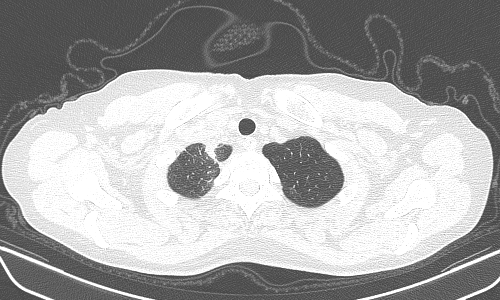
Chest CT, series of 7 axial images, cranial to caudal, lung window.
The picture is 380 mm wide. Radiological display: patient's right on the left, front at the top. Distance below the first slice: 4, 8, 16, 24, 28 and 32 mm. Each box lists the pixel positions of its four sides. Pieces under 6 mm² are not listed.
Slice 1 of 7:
Lesion in the upper right lung, about 12 by 10 mm in this plane. The tumor is larger on the slices below. Its bounding box is left=205, top=144, right=216, bottom=157.
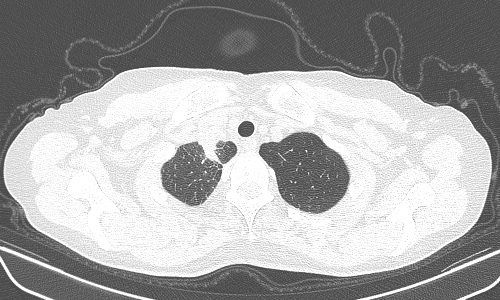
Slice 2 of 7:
This slice shows a lesion within the upper right lung, about 19 x 12 mm. This slice lies near the upper end of the tumor.
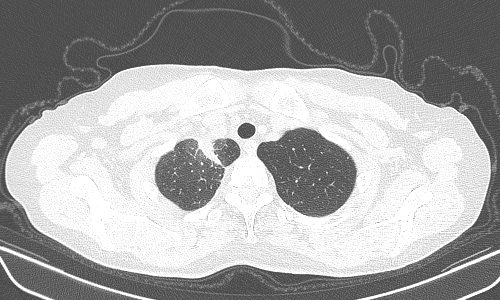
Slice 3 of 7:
At this level it is about 2.2 x 1.4 cm. The tumor is larger on the slices below.
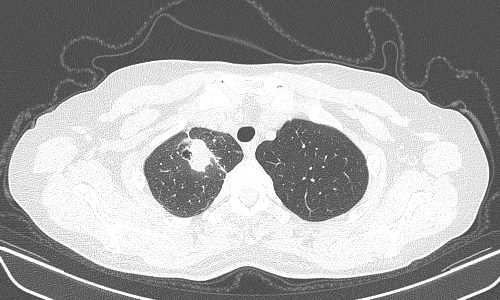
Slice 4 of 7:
There is a lesion within the upper right lung, measuring about 28 by 26 mm on this slice.
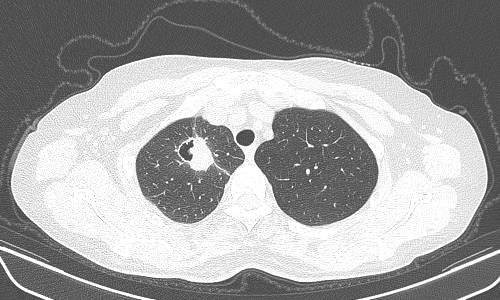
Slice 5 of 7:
There is a mass within the upper right lung, with aerated lung around it, measuring about 31 x 27 mm on this slice.
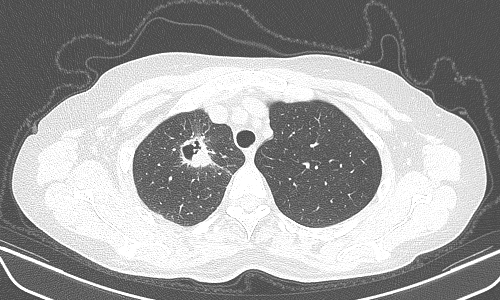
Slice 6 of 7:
The lesion measures about 28 by 27 mm here.
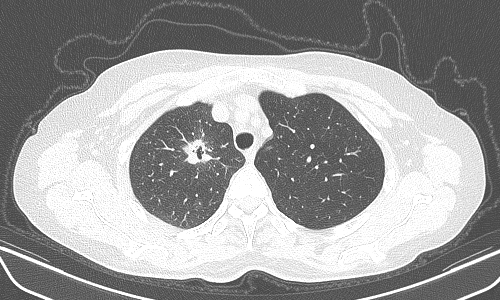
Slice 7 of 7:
The lesion measures about 2.4 x 2.3 cm here.
Impression: The mass measures 3.1 x 2.7 cm at its widest and spans 40 mm craniocaudally. Primary lung cancer should be considered.